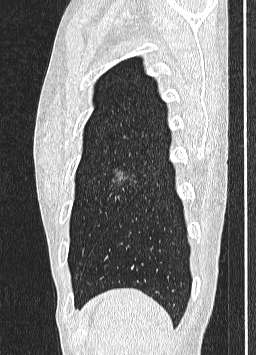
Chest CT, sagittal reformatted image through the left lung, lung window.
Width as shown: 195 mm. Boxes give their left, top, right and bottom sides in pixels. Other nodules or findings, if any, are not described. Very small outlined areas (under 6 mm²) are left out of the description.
There is a nodule within the mid left lung, with aerated lung around it, measuring about 17 by 14 mm on this plane. Location on the image: left=112, top=168, right=132, bottom=182. Concerning for primary lung cancer.